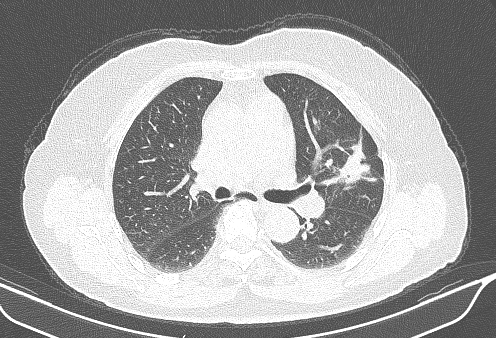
Chest CT, axial image, lung window (level -700, width 1500 HU).
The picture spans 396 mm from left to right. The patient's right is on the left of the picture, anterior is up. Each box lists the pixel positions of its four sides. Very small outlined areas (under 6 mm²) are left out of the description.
A solid mass is seen within the mid left lung, with aerated lung around it; it measures about 35 x 28 mm here. It lies within left=337, top=146, right=371, bottom=186. Suspicious for primary lung cancer.